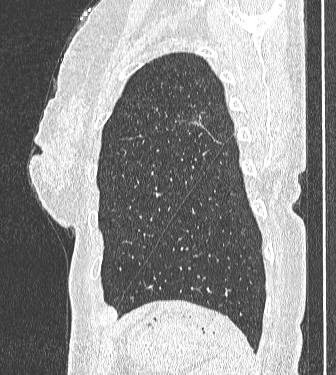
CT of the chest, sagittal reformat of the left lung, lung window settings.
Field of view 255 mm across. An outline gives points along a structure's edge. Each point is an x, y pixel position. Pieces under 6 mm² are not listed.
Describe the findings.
A nodule is seen within the left lung, with aerated lung around it; it measures about 13 x 9 mm here. Only the margin of the tumor lies in this plane.
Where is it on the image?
Outline: (188, 115) (191, 116) (192, 121) (199, 122) (198, 127) (189, 127) (187, 119).